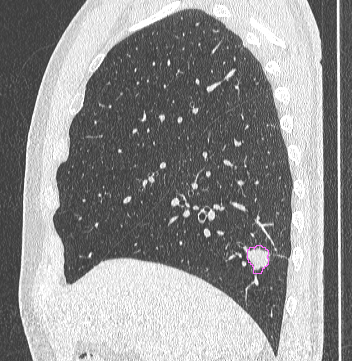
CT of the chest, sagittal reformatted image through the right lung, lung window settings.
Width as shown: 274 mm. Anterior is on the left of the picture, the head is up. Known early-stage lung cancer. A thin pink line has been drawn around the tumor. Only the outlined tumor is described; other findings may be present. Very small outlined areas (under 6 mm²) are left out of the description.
This plane shows a solid nodule within the lower right lung, with aerated lung around it, posteriorly, about 22 x 17 mm. In keeping with the known early-stage lung cancer.